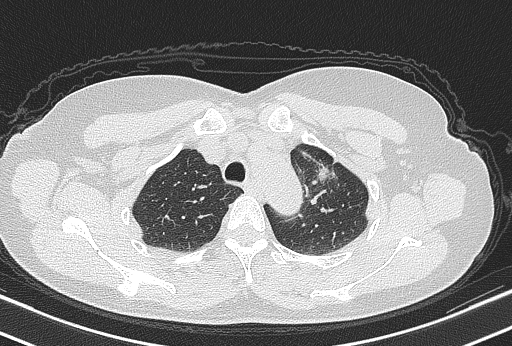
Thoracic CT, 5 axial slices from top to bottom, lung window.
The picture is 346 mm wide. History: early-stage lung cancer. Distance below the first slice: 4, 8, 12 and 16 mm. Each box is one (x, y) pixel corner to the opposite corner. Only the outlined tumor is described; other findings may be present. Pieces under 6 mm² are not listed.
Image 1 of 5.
This slice shows a solid nodule within the upper left lung, with aerated lung around it, about 1.5 x 1.4 cm. It lies within (316, 166) to (335, 183).
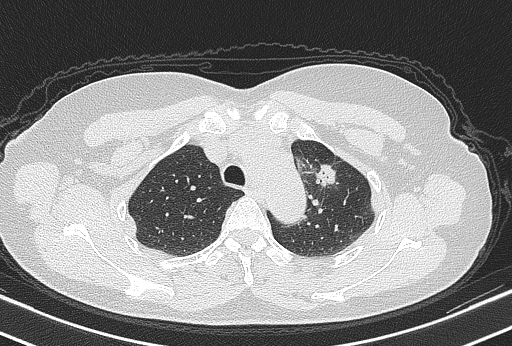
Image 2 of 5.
The solid nodule measures about 18 x 16 mm here. Position: (315, 164) to (338, 188).
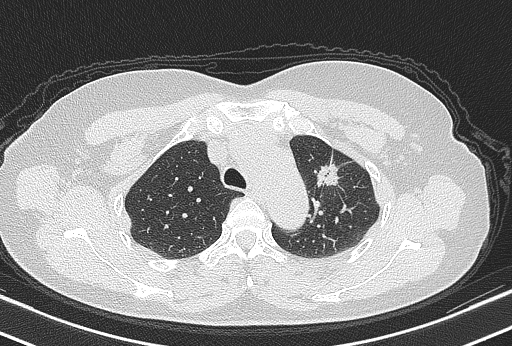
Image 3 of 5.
It measures about 21 x 18 mm on this slice. Location on the image: (316, 161) to (339, 188).
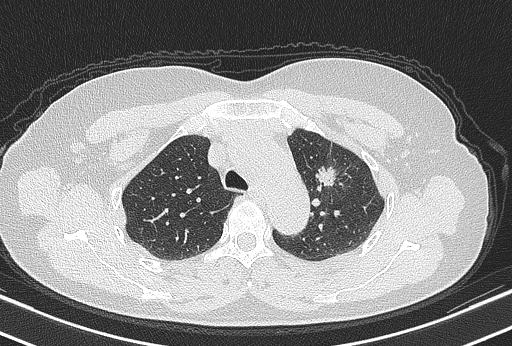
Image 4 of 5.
The solid nodule measures about 18 by 15 mm here. Its bounding box is (317, 167) to (336, 189).
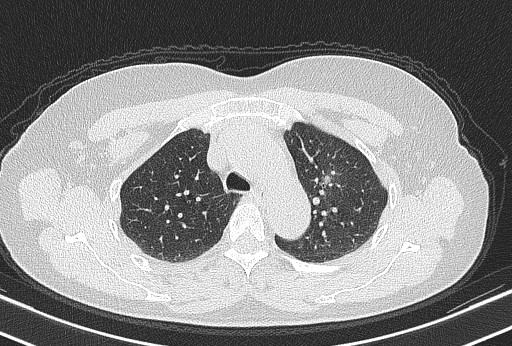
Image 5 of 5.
It measures about 14 x 13 mm on this slice. It lies within (317, 171) to (332, 188).
Summary: Solid nodule measuring 21 by 18 mm on its widest slice and 21 mm from top to bottom, volume about 3.1 mL. In keeping with the known early-stage lung cancer.